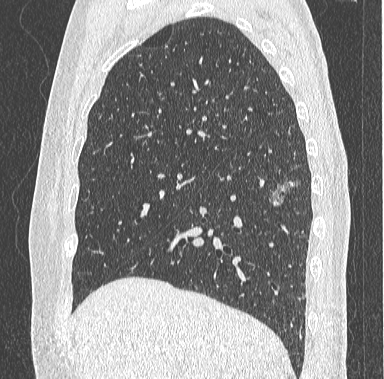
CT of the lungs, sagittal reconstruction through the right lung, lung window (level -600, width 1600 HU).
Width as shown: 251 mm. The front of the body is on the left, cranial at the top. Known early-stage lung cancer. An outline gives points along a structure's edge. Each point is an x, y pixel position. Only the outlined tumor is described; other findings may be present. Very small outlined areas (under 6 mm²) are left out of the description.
This plane shows a nodule in the mid right lung, surrounded by aerated lung, posteriorly, about 21 by 12 mm. Its edge follows 280,176 287,176 290,185 290,193 286,196 282,205 270,201 270,197 273,195 273,190 276,187. This is the known early-stage lung cancer.